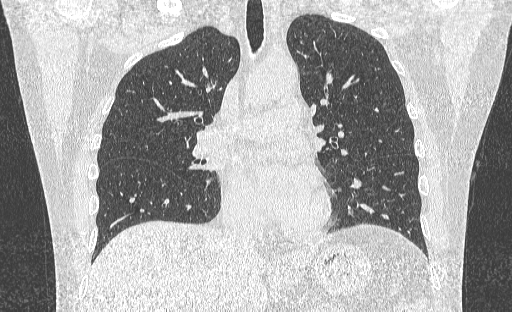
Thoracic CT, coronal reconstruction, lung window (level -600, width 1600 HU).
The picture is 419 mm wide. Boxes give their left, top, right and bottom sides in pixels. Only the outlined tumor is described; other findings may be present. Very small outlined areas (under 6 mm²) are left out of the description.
Nodule within the right lung, with aerated lung around it, about 13 x 8 mm in this plane. It lies within left=204, top=78, right=217, bottom=88. Concerning for primary lung cancer.